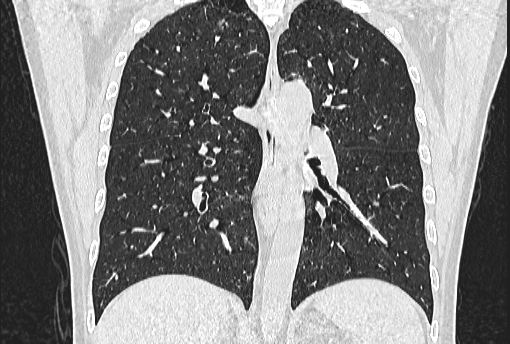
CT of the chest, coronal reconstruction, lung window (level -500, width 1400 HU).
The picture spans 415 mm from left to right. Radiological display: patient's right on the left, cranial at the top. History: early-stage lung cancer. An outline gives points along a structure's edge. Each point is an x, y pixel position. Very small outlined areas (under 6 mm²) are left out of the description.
{"findings": "A nodule is seen within the upper right lung, with aerated lung around it; it measures about 14 by 8 mm here.", "position": "Its outline runs through (221, 17) (224, 17) (228, 21) (229, 24) (228, 31) (222, 30) (220, 25) (220, 18).", "impression": "In keeping with the known early-stage lung cancer."}